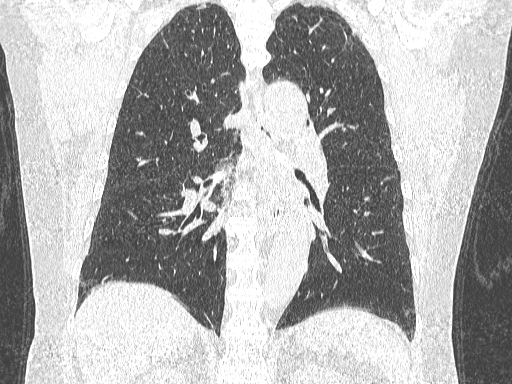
CT of the chest, coronal reformatted image, lung window settings.
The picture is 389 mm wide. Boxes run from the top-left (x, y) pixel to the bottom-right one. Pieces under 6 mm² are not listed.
Findings: There is a nodule within the upper left lung, with aerated lung around it, measuring about 15 by 12 mm on this plane. Its bounding box is (343, 38) to (357, 55).
Summary: Suspicious for primary lung cancer.